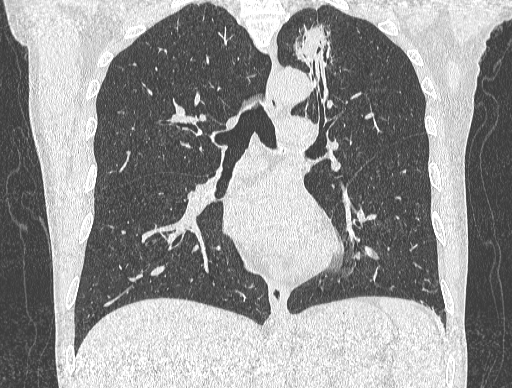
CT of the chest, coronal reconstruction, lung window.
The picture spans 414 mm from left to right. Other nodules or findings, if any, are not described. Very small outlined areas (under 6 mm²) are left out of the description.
- Findings: A mass is seen in the upper left lung; it measures about 60 x 32 mm here.
- Impression: Suspicious for primary lung cancer.